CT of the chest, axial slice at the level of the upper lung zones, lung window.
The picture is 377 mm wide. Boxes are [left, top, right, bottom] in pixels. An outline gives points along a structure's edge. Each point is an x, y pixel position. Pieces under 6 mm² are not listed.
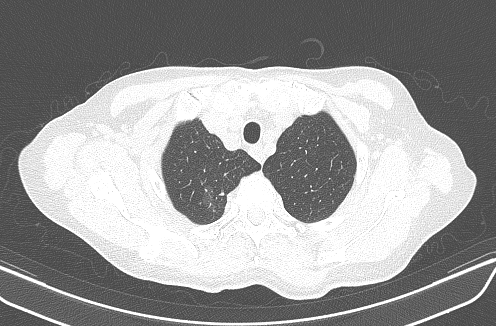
The outlined tumor is cut in two separate parts on this slice. The tumor lies within the upper right lung, posteriorly. Part 1 measures about 13 x 7 mm. Part 2 measures about 5 x 5 mm. This slice lies near the upper end of the tumor. Part 1. Its outline runs through 212,188 215,188 219,193 221,192 223,195 221,197 217,193 209,195 208,191. Part 2. It lies within [212, 197, 217, 202].